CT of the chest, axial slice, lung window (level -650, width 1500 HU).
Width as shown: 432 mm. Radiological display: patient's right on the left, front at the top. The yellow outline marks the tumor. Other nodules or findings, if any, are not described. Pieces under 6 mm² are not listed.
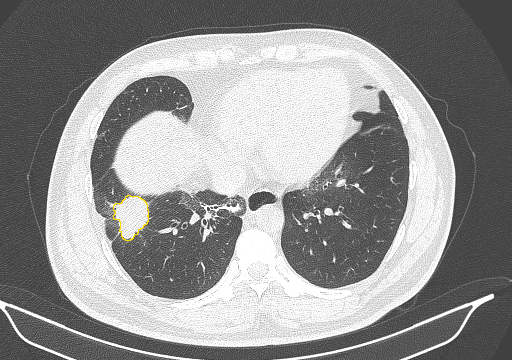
- Findings: This slice shows a solid mass within the lower right lung, with aerated lung around it, about 3.8 x 3.1 cm.
- Impression: Concerning for primary lung cancer.